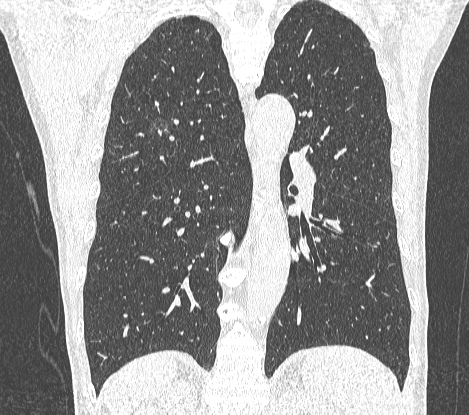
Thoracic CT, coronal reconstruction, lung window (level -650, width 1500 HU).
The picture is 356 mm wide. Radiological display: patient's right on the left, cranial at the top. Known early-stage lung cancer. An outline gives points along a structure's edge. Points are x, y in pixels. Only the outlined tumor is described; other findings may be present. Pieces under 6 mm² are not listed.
- Findings: There is a nodule in the right lung, surrounded by aerated lung, measuring about 1.8 x 1.6 cm on this plane.
- Position: 160,116 168,116 168,127 170,130 169,135 161,135 159,131 151,131 151,125 155,121 158,121.
- Impression: This is the known early-stage lung cancer.